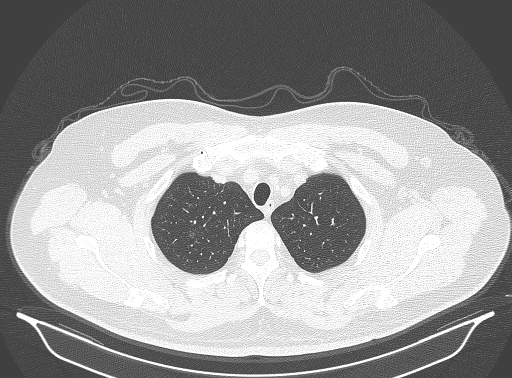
CT of the lungs, axial image at the level of the upper lung zones, lung window settings.
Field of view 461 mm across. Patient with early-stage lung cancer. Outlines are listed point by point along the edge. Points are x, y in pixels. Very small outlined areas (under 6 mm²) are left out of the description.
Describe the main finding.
A nodule is seen in the upper right lung, surrounded by aerated lung; it measures about 7 x 6 mm here. The tumor is larger on the slices above.
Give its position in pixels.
Outline: (191, 232) (196, 233) (194, 234) (192, 238) (189, 234).